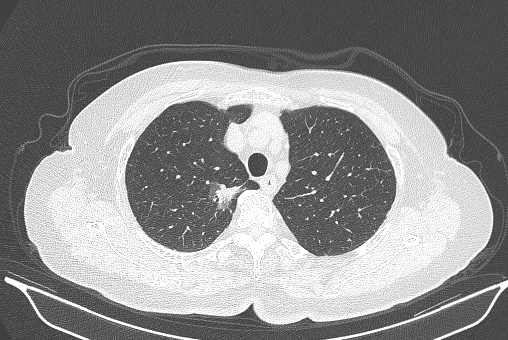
CT of the chest, axial image at the level of the upper lung zones, lung window (level -650, width 1500 HU).
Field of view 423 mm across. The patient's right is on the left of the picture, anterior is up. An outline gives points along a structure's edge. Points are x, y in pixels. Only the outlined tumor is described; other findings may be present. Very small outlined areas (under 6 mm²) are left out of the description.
Lesion in the upper right lung, about 27 by 27 mm in this plane. Outline: 215,182 220,182 225,185 226,187 230,188 236,186 239,187 240,189 239,192 235,193 232,198 229,200 231,208 223,209 218,207 217,205 213,205 213,200 210,199 209,191 211,190 210,184 216,184 217,183. Concerning for primary lung cancer.